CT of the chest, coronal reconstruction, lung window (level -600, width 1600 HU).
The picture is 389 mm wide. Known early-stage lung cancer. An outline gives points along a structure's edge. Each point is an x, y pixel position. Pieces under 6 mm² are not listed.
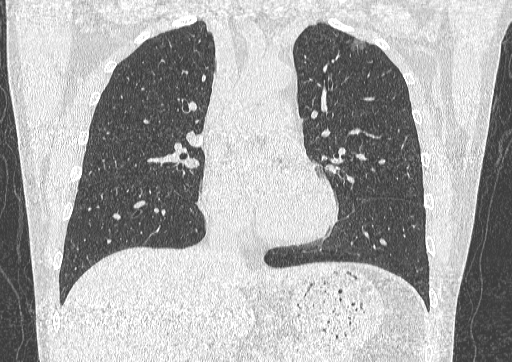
A pure ground-glass nodule is seen within the upper left lung; it measures about 1.3 x 1.2 cm here. Its edge follows (353, 38) (359, 38) (360, 41) (365, 42) (365, 46) (363, 47) (363, 49) (362, 48) (351, 49) (350, 42) (352, 41). This is the known early-stage lung cancer.